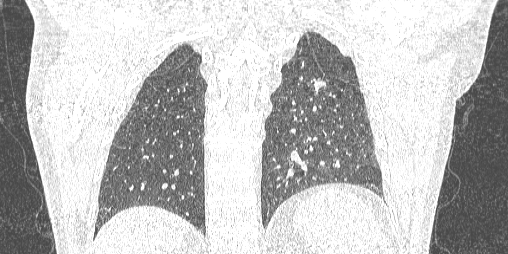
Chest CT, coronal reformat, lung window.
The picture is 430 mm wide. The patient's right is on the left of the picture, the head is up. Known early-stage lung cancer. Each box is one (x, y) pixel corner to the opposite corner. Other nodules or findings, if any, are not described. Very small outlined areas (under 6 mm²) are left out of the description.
Findings: There is a nodule within the left lung, with aerated lung around it, measuring about 13 x 11 mm on this plane. Its bounding box is (313, 76) to (325, 90).
IMPRESSION: In keeping with the known early-stage lung cancer.